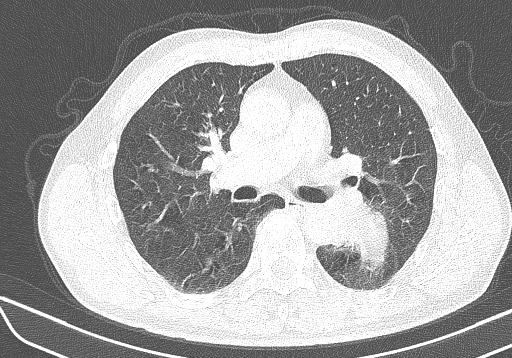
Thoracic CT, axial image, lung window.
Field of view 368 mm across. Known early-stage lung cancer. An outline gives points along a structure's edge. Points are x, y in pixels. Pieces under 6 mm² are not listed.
Solid mass within the mid left lung, toward the back, about 4.5 x 3.3 cm in this plane. Its outline runs through 345,206 368,206 374,209 377,213 382,214 388,222 387,225 389,229 387,234 390,240 389,247 388,248 366,247 362,249 360,248 356,249 349,245 340,235 338,228 339,222 338,212 341,208. This is the known early-stage lung cancer.